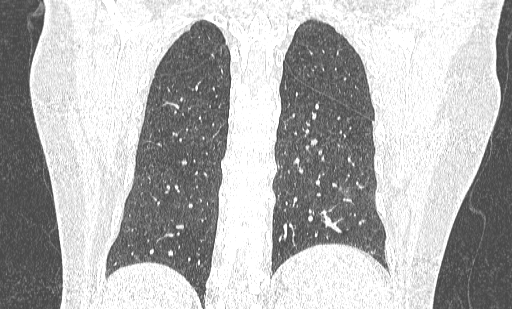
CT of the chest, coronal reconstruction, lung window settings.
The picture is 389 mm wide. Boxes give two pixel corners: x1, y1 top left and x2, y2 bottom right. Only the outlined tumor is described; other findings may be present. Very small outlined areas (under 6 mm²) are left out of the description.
Two separate areas of tumor are outlined on this plane. The tumor lies within the lower left lung, with aerated lung around it. Part 1 measures about 6 by 5 mm. Part 2 measures about 5 x 3 mm. This plane passes near the tumor's edge. Part 1. It lies within x1=344 y1=188 x2=349 y2=194. Part 2. Its bounding box is x1=339 y1=187 x2=342 y2=192.